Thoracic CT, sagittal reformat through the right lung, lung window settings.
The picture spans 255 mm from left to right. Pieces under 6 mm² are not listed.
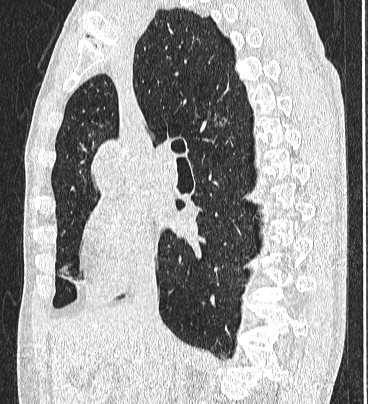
Description: Nodule in the right lung, about 1.8 x 1.2 cm in this plane.
Conclusion: Primary lung cancer should be considered.